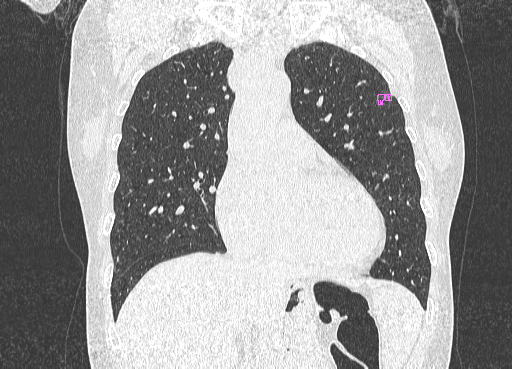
CT of the lungs, coronal reformat, lung window.
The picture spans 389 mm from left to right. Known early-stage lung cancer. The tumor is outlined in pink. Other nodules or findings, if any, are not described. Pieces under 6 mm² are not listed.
Description: This plane shows a nodule in the left lung, surrounded by aerated lung, about 8 x 5 mm. Only the margin of the tumor lies in this plane.